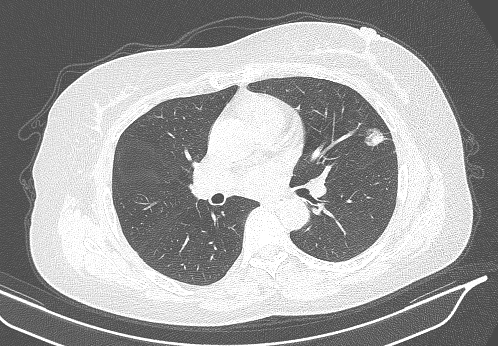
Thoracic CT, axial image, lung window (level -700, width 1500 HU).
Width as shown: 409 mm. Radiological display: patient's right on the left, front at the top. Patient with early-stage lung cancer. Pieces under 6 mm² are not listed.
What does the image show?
Solid nodule in the mid left lung, surrounded by aerated lung, anteriorly, about 18 by 16 mm in this plane. In keeping with the known early-stage lung cancer.